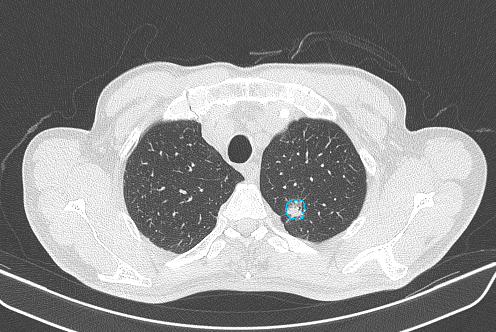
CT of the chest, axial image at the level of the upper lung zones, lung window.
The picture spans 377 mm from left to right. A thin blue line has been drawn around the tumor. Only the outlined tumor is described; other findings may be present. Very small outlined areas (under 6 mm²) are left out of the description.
On this image: There is a solid nodule in the upper left lung, measuring about 16 x 15 mm on this slice.
Impression: Primary lung cancer should be considered.